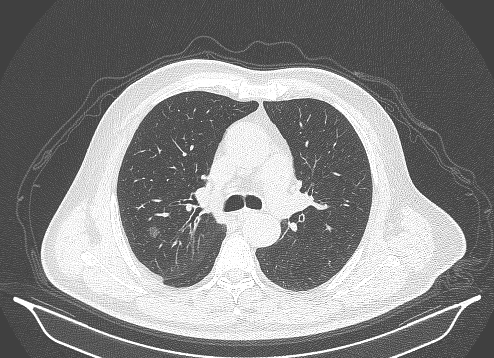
CT of the chest, axial image, lung window (level -650, width 1500 HU).
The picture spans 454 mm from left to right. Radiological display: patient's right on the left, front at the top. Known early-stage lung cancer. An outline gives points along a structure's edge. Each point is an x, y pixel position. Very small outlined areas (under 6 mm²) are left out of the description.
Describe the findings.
This slice shows a ground-glass nodule in the right lung, surrounded by aerated lung, toward the back, about 12 by 11 mm. This is the known early-stage lung cancer.
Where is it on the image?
Its edge follows (154, 226) (159, 229) (158, 234) (156, 237) (151, 236) (148, 232) (148, 229) (150, 227).